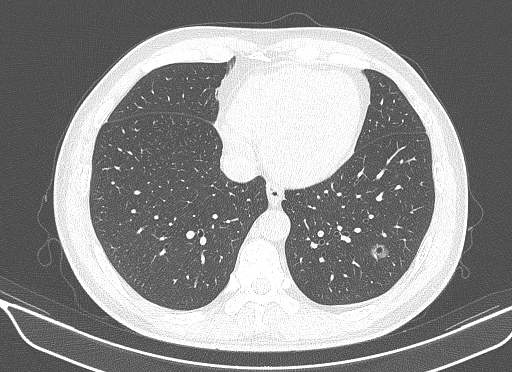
CT of the lungs, transverse slice, lung window.
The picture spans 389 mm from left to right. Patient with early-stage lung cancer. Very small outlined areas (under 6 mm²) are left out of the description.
A nodule is seen within the lower left lung, with aerated lung around it, toward the back; it measures about 1.5 x 1.4 cm here. In keeping with the known early-stage lung cancer.